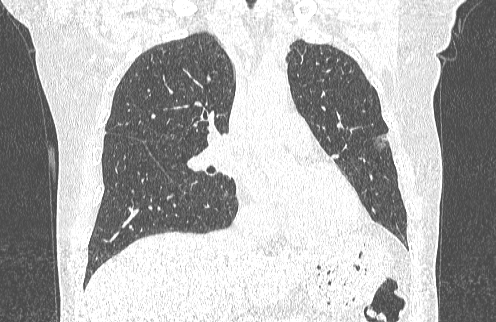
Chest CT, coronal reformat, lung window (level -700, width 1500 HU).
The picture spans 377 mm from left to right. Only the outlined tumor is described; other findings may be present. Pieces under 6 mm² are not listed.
Description: A nodule is seen within the mid left lung; it measures about 16 by 12 mm here.
Summary: Concerning for primary lung cancer.